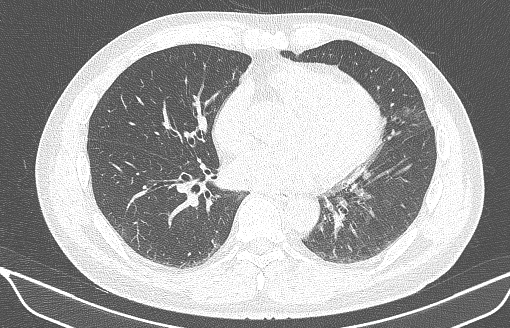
Chest CT, 5 axial slices from top to bottom, lung window (level -700, width 1500 HU).
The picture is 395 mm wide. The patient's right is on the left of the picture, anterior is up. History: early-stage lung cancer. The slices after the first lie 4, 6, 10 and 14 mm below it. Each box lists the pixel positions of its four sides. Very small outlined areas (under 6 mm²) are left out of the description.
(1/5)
There is a nodule in the lower left lung, surrounded by aerated lung, measuring about 9 x 6 mm on this slice. The tumor is larger on the slices below. Location on the image: left=402, top=106, right=412, bottom=113.
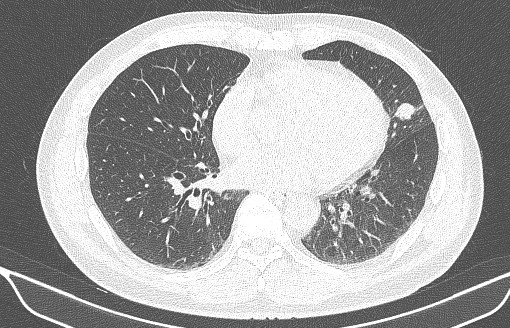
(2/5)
The solid nodule measures about 1.6 x 1.6 cm here. Location on the image: left=395, top=103, right=413, bottom=121.
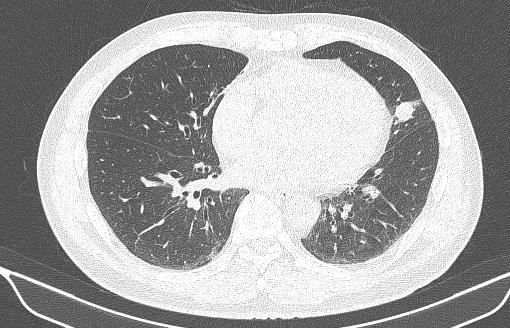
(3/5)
The solid nodule measures about 19 x 17 mm here. Location on the image: left=394, top=100, right=413, bottom=122.
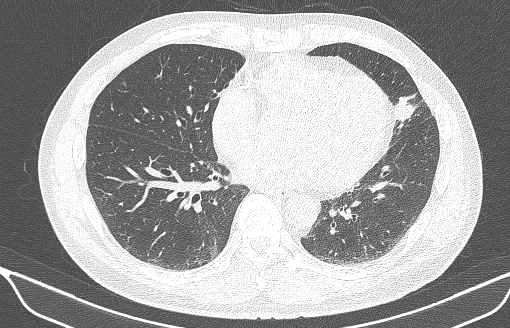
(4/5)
There is a solid nodule within the lower left lung, toward the front, measuring about 22 by 16 mm on this slice. Location on the image: left=394, top=96, right=414, bottom=122.
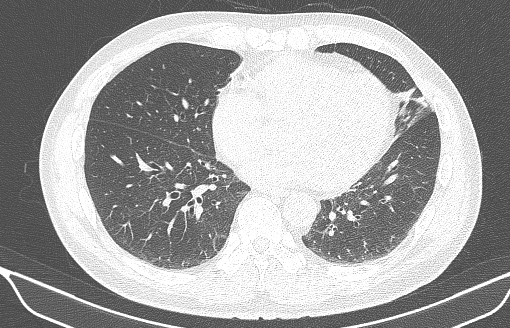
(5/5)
It measures about 20 by 13 mm on this slice. Position: left=395, top=96, right=411, bottom=121.
IMPRESSION: Solid nodule measuring 22 x 16 mm on its widest slice and 17 mm from top to bottom, volume about 2.9 mL. In keeping with the known early-stage lung cancer.